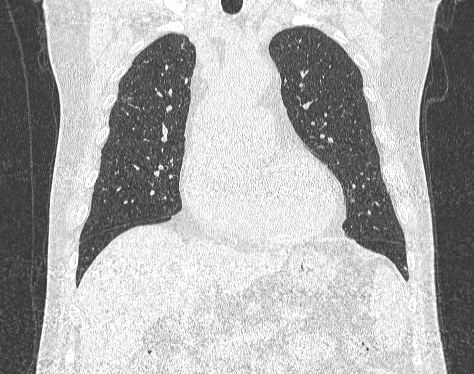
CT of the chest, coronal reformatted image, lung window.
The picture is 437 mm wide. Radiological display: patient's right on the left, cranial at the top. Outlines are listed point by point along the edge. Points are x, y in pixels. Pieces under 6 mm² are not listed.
- Findings: Nodule in the right lung, surrounded by aerated lung, about 1.6 x 1.5 cm in this plane.
- Position: (125, 94) (136, 100) (135, 103) (133, 103) (128, 106) (127, 110) (126, 110) (126, 106) (125, 105) (123, 106) (123, 109) (123, 104) (121, 103) (121, 101) (123, 99) (123, 95).
- Impression: Suspicious for primary lung cancer.